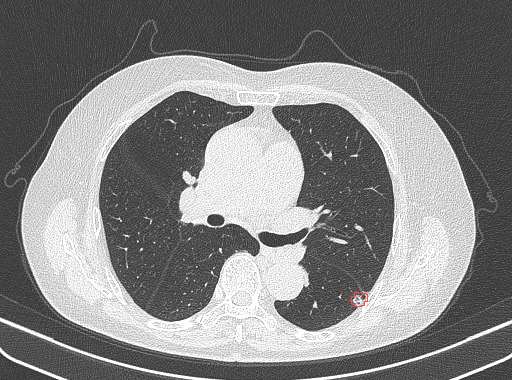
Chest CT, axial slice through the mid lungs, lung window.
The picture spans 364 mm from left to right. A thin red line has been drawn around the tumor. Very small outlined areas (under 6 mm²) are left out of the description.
FINDINGS: A nodule is seen within the mid left lung, posteriorly; it measures about 12 by 10 mm here.
Conclusion: Suspicious for primary lung cancer.